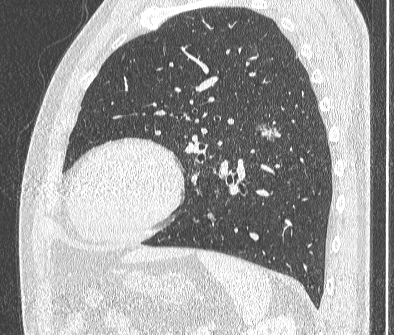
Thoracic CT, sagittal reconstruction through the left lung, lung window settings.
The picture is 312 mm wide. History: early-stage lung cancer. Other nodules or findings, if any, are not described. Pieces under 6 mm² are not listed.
A nodule is seen within the mid left lung, with aerated lung around it, posteriorly; it measures about 19 by 16 mm here. This is the known early-stage lung cancer.